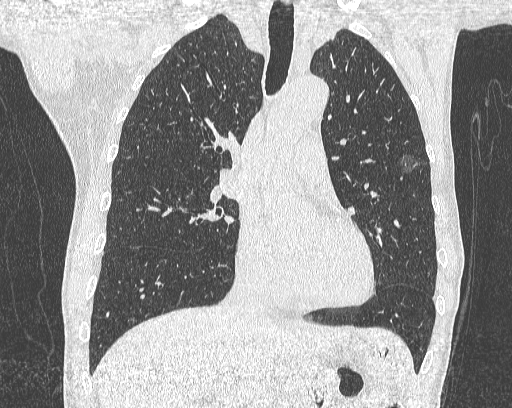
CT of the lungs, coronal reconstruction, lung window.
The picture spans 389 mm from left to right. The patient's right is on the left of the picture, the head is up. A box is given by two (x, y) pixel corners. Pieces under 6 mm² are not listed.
This plane shows a nodule in the mid left lung, surrounded by aerated lung, about 19 by 16 mm. Position: (400, 154)-(421, 174). Primary lung cancer should be considered.